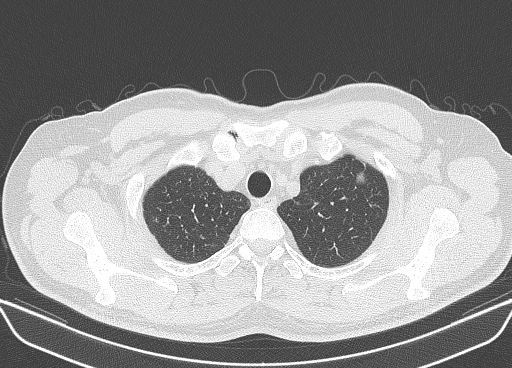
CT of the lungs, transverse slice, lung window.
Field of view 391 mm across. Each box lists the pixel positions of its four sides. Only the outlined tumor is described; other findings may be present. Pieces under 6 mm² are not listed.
There is a nodule within the upper left lung, with aerated lung around it, toward the front, measuring about 11 by 9 mm on this slice. Position: left=356, top=171, right=365, bottom=184. Primary lung cancer should be considered.